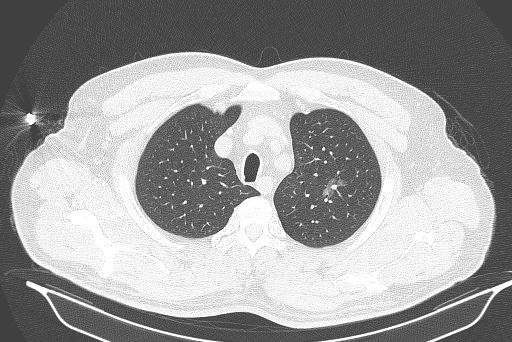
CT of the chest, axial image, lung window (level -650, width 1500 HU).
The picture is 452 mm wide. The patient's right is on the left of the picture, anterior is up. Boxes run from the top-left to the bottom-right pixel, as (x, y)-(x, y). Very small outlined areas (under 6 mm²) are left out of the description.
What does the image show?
This slice shows a nodule within the upper left lung, with aerated lung around it, about 24 x 18 mm. Suspicious for primary lung cancer.
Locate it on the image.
Position: (322, 179)-(346, 200).